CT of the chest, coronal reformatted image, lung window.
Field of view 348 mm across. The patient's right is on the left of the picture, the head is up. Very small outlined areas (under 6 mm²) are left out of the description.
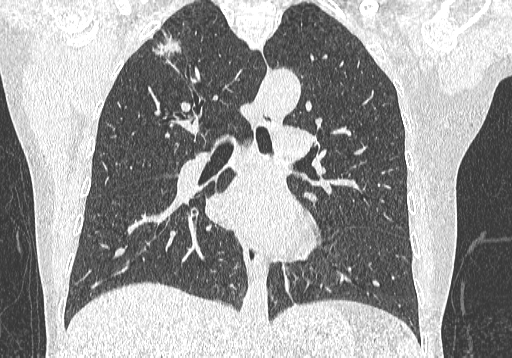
- Findings: A nodule is seen within the upper right lung, with aerated lung around it; it measures about 21 by 20 mm here.
- Impression: Concerning for primary lung cancer.